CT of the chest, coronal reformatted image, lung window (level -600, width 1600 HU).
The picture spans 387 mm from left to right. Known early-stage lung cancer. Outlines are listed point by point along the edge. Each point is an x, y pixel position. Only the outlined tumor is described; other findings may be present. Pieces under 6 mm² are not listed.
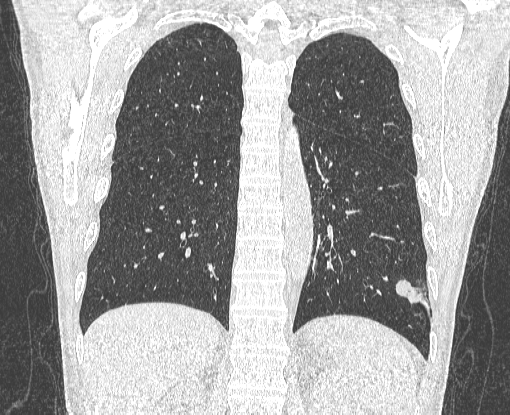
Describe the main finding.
There is a nodule in the lower left lung, surrounded by aerated lung, measuring about 2.4 x 1.6 cm on this plane. This is the known early-stage lung cancer.
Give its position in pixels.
Its edge follows (398, 279) (402, 280) (409, 279) (409, 281) (411, 282) (413, 286) (418, 287) (418, 291) (421, 296) (421, 299) (416, 300) (415, 302) (411, 303) (409, 302) (407, 296) (406, 298) (401, 298) (397, 294) (396, 291) (396, 282).